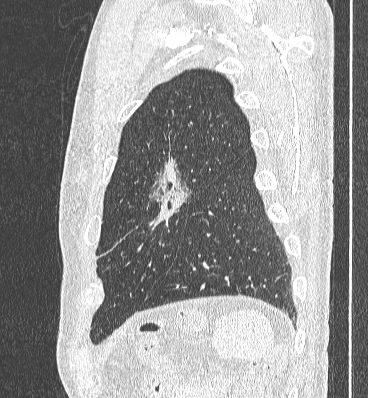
Thoracic CT, sagittal reconstruction through the left lung, lung window settings.
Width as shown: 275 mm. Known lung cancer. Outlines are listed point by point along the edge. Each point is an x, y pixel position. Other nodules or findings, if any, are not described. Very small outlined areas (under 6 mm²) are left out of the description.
There is a mass in the left lung, surrounded by aerated lung, measuring about 53 by 30 mm on this plane. Outline: (169, 157) (178, 161) (178, 166) (184, 174) (182, 183) (189, 188) (190, 195) (187, 203) (181, 206) (181, 211) (176, 212) (170, 218) (168, 226) (164, 226) (157, 219) (158, 205) (152, 203) (151, 188) (157, 183) (155, 174) (165, 167) (166, 159). This is the known lung cancer.